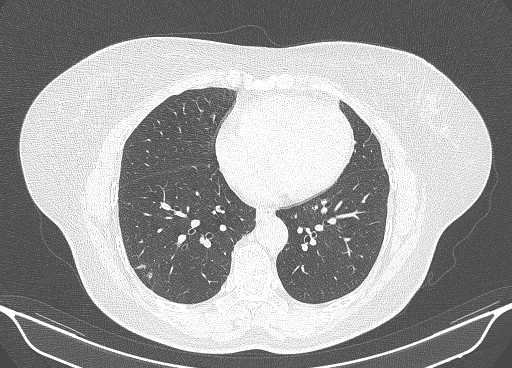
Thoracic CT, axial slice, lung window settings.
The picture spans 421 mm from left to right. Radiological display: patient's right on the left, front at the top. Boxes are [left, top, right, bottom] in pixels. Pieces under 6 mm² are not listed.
The outlined tumor is cut in two separate parts on this slice. The tumor lies within the right lung, with aerated lung around it, posteriorly. Part 1 measures about 8 by 6 mm. Part 2 measures about 6 x 6 mm. Part 1. It lies within [146, 272, 154, 279]. Part 2. Its bounding box is [141, 266, 147, 271]. Primary lung cancer should be considered.